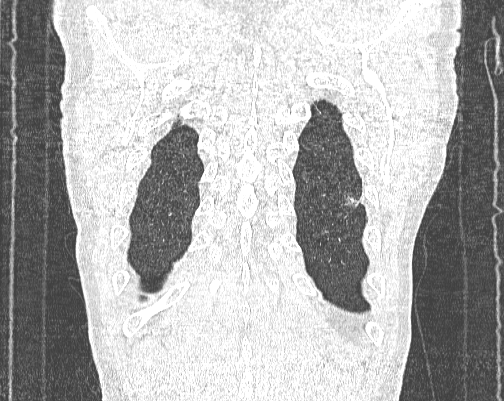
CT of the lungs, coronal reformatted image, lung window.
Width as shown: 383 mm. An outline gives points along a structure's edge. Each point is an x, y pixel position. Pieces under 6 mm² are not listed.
- Findings: This plane shows a nodule within the mid left lung, about 1.6 x 1.0 cm. Only the margin of the tumor lies in this plane.
- Position: Its outline runs through 351,196 360,196 363,201 362,206 344,206 343,201 349,200.